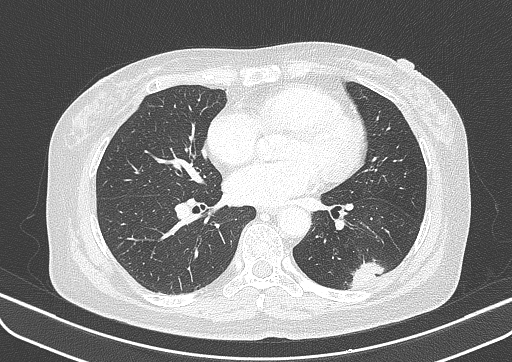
CT of the lungs, transverse slice through the mid lungs, lung window.
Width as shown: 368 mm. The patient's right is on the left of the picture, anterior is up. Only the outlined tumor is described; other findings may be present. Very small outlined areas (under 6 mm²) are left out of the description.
Findings: There is a solid lesion within the mid left lung, toward the back, measuring about 2.8 x 1.9 cm on this slice.
IMPRESSION: Suspicious for primary lung cancer.